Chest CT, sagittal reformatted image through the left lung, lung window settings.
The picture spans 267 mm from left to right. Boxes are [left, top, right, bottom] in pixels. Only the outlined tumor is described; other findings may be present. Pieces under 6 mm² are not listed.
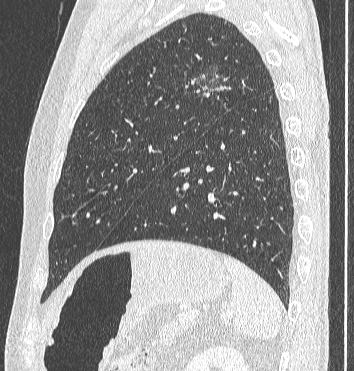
{"findings": "This plane shows a mass within the upper left lung, with aerated lung around it, about 30 by 28 mm.", "position": "[193, 64, 231, 98].", "impression": "Primary lung cancer should be considered."}